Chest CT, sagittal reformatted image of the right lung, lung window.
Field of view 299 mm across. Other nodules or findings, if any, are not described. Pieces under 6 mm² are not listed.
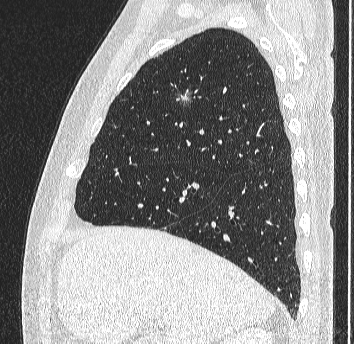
- Findings: Nodule in the right lung, surrounded by aerated lung, about 1.8 x 1.6 cm in this plane.
- Impression: Primary lung cancer should be considered.